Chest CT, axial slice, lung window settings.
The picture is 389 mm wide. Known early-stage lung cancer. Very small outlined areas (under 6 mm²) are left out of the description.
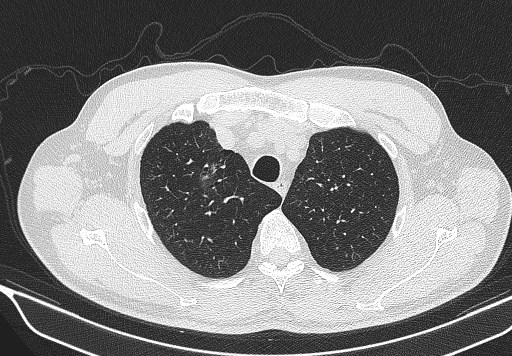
Nodule in the upper right lung, surrounded by aerated lung, about 16 by 12 mm in this plane. This is the known early-stage lung cancer.